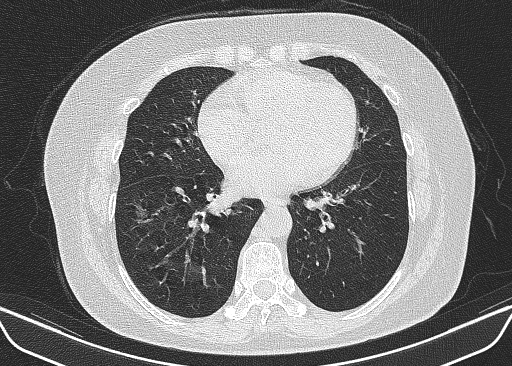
Chest CT, axial slice, lung window.
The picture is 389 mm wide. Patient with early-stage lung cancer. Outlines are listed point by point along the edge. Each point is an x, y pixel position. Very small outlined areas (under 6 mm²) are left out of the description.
Findings: Two separate areas of tumor are outlined on this slice. The tumor lies in the right lung, surrounded by aerated lung. Part 1 measures about 14 x 10 mm. Part 2 measures about 4 by 3 mm. Part 1. Its outline runs through 137,203 140,203 141,205 140,206 143,208 143,210 148,212 148,215 146,215 142,219 140,219 135,213 137,210 135,204. Part 2. Outline: 147,206 149,206 149,209 147,209.
IMPRESSION: In keeping with the known early-stage lung cancer.